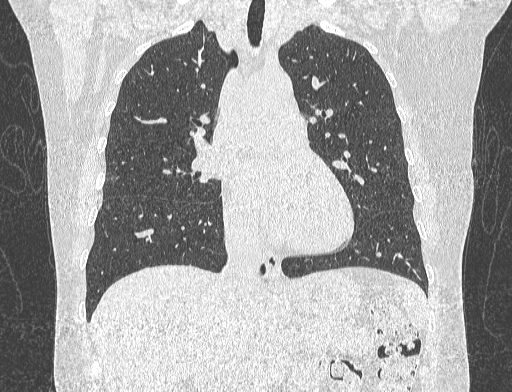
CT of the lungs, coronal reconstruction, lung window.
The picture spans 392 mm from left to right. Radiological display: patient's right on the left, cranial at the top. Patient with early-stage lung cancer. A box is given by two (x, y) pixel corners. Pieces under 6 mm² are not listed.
Description: This plane shows a nodule in the mid right lung, about 1.5 x 1.3 cm. Position: (107, 168)-(119, 182).
Conclusion: In keeping with the known early-stage lung cancer.